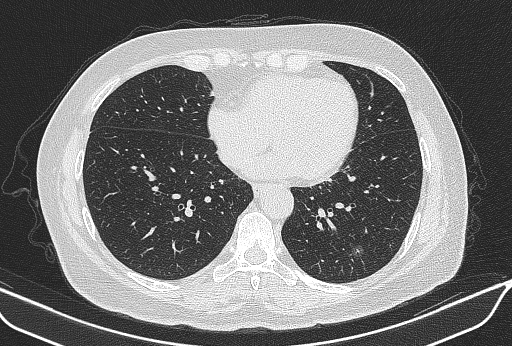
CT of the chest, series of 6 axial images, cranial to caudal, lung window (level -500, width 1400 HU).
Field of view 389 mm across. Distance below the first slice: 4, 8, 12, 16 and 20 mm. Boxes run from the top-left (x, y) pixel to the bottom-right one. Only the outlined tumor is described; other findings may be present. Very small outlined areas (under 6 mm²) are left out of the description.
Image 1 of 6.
A nodule is seen within the lower left lung, with aerated lung around it, posteriorly; it measures about 12 by 10 mm here. The tumor is larger on the slices below. Location on the image: (352, 245) to (362, 258).
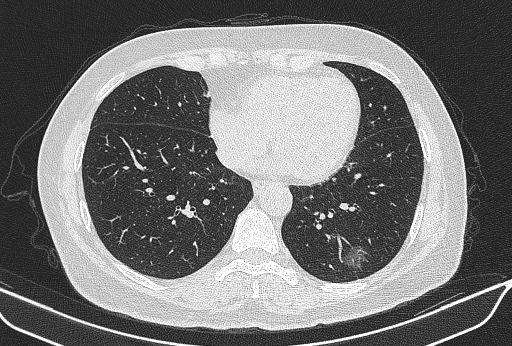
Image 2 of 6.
At this level it is about 2.1 x 2.1 cm.
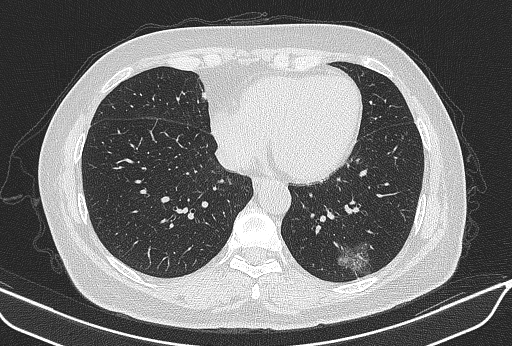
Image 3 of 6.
At this level it is about 29 x 22 mm.
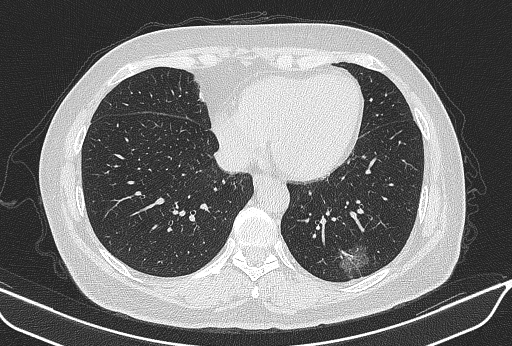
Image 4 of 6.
At this level it is about 26 x 22 mm.
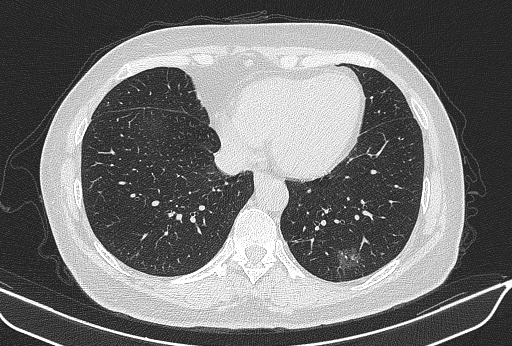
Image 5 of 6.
The nodule measures about 2.3 x 2.2 cm here.
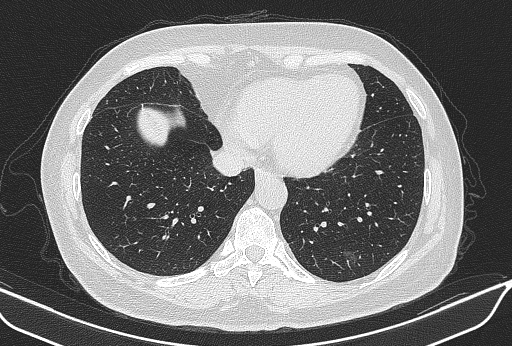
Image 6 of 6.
At this level it is about 15 by 13 mm. This slice lies near the lower end of the tumor.
Summary: Nodule measuring 29 x 22 mm on its widest slice and 24 mm from top to bottom, volume about 6.1 mL. Concerning for primary lung cancer.